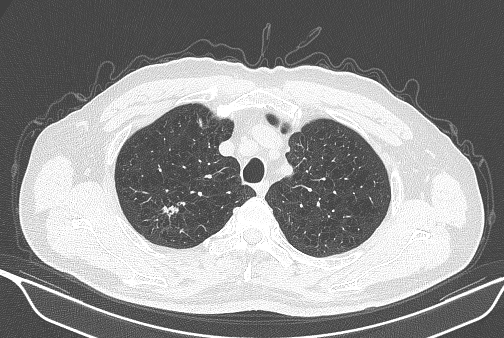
Thoracic CT, axial slice through the upper lungs, lung window settings.
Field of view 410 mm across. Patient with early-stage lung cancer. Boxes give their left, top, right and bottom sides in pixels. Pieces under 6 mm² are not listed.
- Findings: There is a nodule in the upper right lung, surrounded by aerated lung, toward the back, measuring about 13 by 11 mm on this slice. This slice lies near the lower end of the tumor.
- Position: left=163, top=205, right=178, bottom=218.